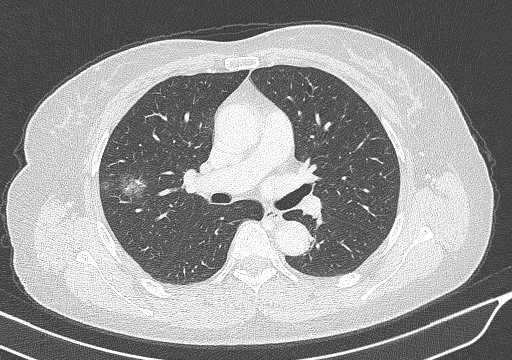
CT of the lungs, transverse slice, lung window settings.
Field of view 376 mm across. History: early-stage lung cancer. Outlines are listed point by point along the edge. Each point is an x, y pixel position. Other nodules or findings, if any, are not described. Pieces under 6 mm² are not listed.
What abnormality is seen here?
A nodule is seen within the mid right lung, with aerated lung around it; it measures about 23 by 21 mm here. This is the known early-stage lung cancer.
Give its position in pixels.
Its outline runs through 122,173 124,174 126,173 129,175 133,174 142,180 143,179 146,180 147,183 141,197 138,199 135,197 131,199 127,194 119,190 120,188 118,185 122,179 121,174.